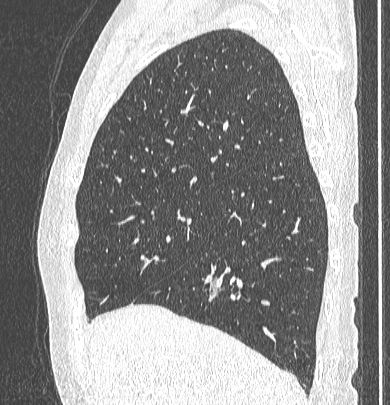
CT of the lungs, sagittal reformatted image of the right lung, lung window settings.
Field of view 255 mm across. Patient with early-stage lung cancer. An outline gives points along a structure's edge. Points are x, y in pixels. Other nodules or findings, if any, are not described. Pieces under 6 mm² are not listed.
FINDINGS: A nodule is seen within the lower right lung, with aerated lung around it; it measures about 18 x 15 mm here. Outline: 209,274 216,275 217,277 218,275 221,275 223,278 222,286 224,287 224,291 221,292 219,296 215,296 213,299 211,299 206,294 205,278.
IMPRESSION: In keeping with the known early-stage lung cancer.